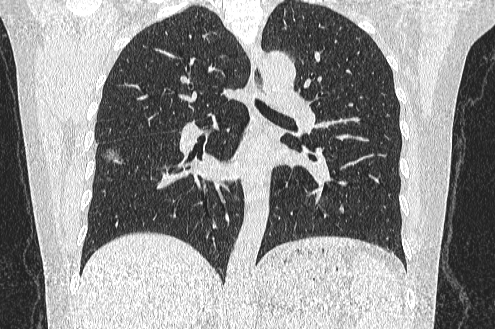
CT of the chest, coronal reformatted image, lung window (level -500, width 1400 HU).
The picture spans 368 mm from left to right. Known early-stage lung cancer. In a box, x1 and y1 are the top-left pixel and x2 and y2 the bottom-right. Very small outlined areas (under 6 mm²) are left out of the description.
Findings: A nodule is seen within the mid right lung, with aerated lung around it; it measures about 17 by 12 mm here. Position: x1=104 y1=151 x2=122 y2=166.
Summary: This is the known early-stage lung cancer.